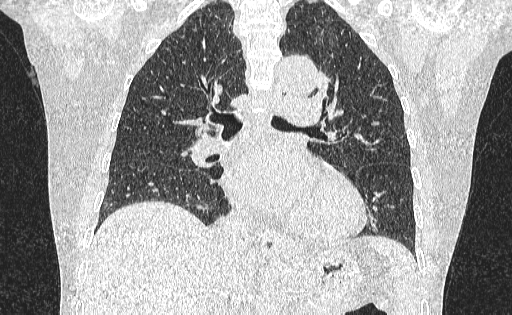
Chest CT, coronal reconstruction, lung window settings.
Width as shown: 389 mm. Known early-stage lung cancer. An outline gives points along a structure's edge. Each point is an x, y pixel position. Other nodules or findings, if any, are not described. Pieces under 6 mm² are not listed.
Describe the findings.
A nodule is seen in the upper left lung, surrounded by aerated lung; it measures about 26 by 20 mm here. This is the known early-stage lung cancer.
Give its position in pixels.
Its edge follows 328,17 334,17 336,22 335,29 332,32 332,35 336,42 334,48 330,49 328,49 326,45 325,46 319,45 315,41 315,39 312,37 313,34 315,33 315,30 320,25 319,21 320,20 325,21 326,18.